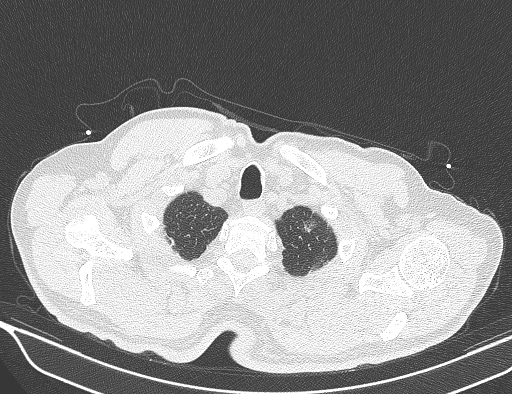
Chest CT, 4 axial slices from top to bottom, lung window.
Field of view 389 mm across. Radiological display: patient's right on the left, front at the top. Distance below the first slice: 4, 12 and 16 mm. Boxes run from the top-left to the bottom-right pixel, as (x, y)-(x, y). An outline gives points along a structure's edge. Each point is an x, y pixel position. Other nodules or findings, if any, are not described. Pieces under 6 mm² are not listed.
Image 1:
A nodule is seen within the upper left lung, with aerated lung around it; it measures about 14 by 12 mm here. The tumor is larger on the slices below. Outline: (311, 218) (312, 218) (311, 221) (316, 225) (310, 232) (308, 231) (306, 232) (304, 230) (304, 224) (303, 223) (302, 226) (299, 226) (299, 224) (302, 224) (303, 220) (306, 219) (308, 221).
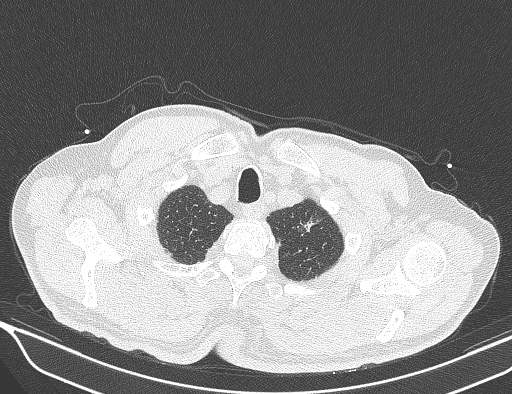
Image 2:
It measures about 25 by 12 mm on this slice.
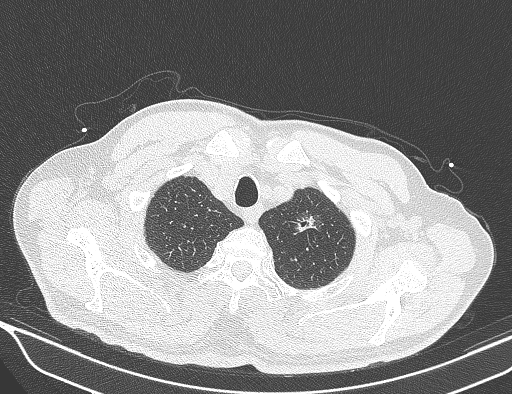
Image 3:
The nodule measures about 23 x 18 mm here.
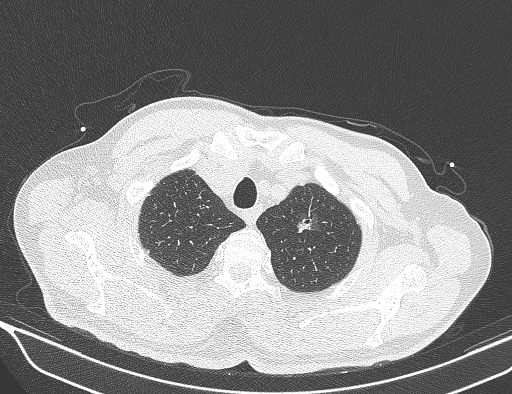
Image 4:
The outlined tumor is cut in two separate parts on this slice. The tumor lies in the upper left lung, surrounded by aerated lung. Part 1 measures about 22 x 20 mm. Part 2 measures about 4 by 3 mm. Part 1. It lies within (297, 211)-(322, 233). Part 2. Position: (293, 221)-(295, 224).
IMPRESSION: Nodule measuring 23 x 18 mm on its widest slice and 29 mm from top to bottom, volume about 4.2 mL. Suspicious for primary lung cancer.